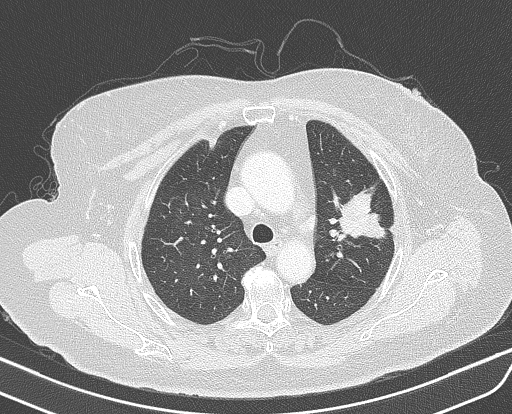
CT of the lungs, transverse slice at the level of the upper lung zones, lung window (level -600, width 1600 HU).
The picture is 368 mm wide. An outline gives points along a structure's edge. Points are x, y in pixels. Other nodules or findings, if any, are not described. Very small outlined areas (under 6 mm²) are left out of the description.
- Findings: A solid mass is seen within the upper left lung, with aerated lung around it; it measures about 38 by 31 mm here.
- Position: (362, 190) (367, 191) (370, 199) (369, 212) (377, 214) (380, 217) (379, 222) (383, 231) (377, 239) (371, 237) (367, 238) (362, 234) (354, 235) (346, 233) (338, 223) (344, 203) (348, 200) (350, 195) (358, 195).
- Impression: Primary lung cancer should be considered.